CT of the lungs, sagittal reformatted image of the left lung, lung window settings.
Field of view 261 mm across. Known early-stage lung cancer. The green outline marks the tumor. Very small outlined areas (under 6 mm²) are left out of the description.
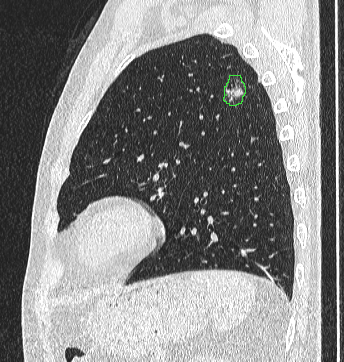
- Findings: Nodule in the upper left lung, surrounded by aerated lung, toward the back, about 23 x 16 mm in this plane.
- Impression: This is the known early-stage lung cancer.